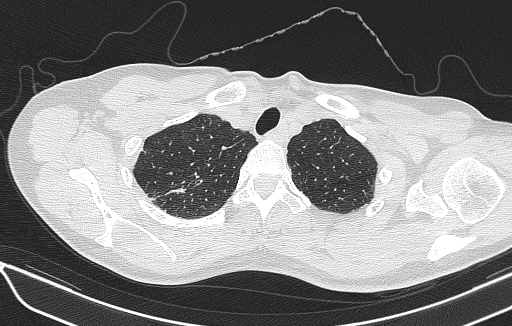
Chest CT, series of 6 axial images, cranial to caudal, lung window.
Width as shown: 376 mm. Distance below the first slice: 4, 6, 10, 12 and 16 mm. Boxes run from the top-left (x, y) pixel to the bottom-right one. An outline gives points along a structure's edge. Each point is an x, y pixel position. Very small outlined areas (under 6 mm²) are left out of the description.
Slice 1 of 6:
This slice shows a nodule within the upper right lung, about 8 x 7 mm. The tumor is larger on the slices below. Its bounding box is (143, 146) to (152, 155).
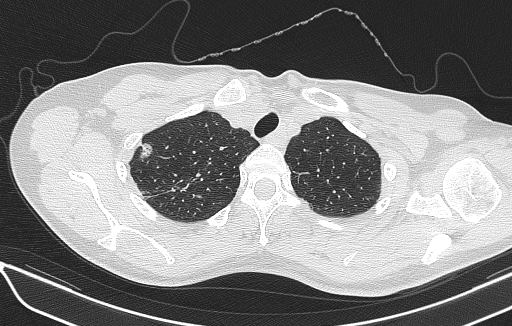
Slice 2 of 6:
This slice shows a nodule in the upper right lung, about 12 x 11 mm. Location on the image: (139, 143) to (153, 157).
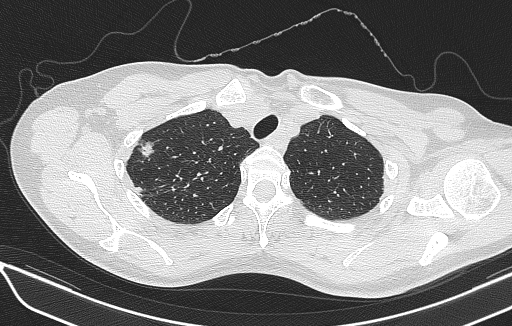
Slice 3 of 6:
Nodule in the upper right lung, surrounded by aerated lung, about 1.4 x 1.3 cm in this plane. Location on the image: (139, 140) to (153, 157).
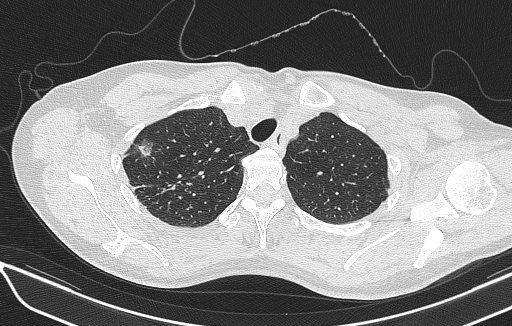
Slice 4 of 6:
At this level it is about 16 x 15 mm.
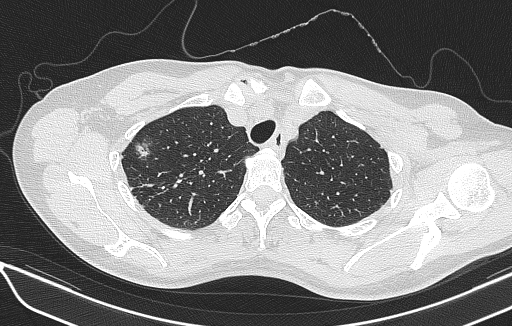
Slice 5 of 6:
At this level it is about 16 x 15 mm.
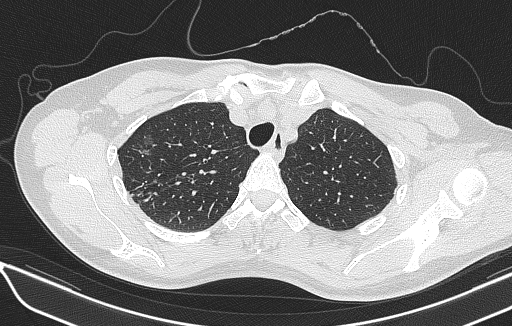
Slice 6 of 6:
It measures about 11 x 11 mm on this slice. Its edge follows 143,143 152,151 150,155 147,155 145,157 138,151 140,146.
Impression: The nodule measures 1.6 x 1.5 cm at its widest and spans 20 mm craniocaudally. Concerning for primary lung cancer.